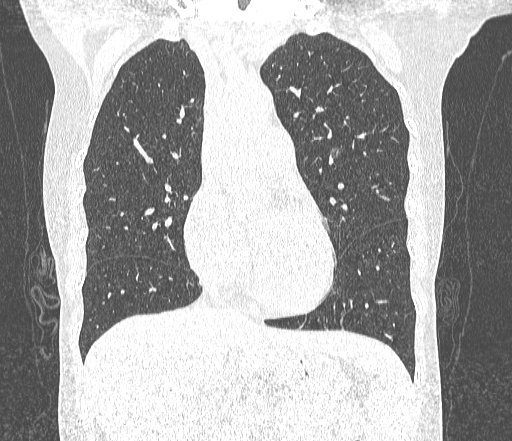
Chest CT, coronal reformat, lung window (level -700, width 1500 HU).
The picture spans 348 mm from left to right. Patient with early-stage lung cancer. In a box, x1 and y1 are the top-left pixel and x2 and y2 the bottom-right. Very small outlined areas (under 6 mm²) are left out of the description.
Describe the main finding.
There is a nodule within the mid left lung, with aerated lung around it, measuring about 11 x 8 mm on this plane. This is the known early-stage lung cancer.
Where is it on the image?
It lies within x1=327 y1=147 x2=342 y2=158.